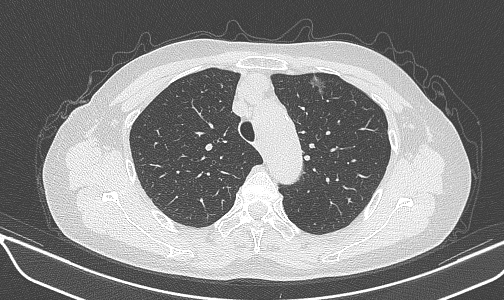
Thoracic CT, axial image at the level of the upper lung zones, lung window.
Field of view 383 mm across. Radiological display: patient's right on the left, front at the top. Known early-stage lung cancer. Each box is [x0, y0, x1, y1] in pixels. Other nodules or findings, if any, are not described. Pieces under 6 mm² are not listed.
Description: This slice shows a pure ground-glass nodule in the upper left lung, surrounded by aerated lung, toward the front, about 16 by 10 mm. Location on the image: [309, 76, 326, 93].
Conclusion: This is the known early-stage lung cancer.